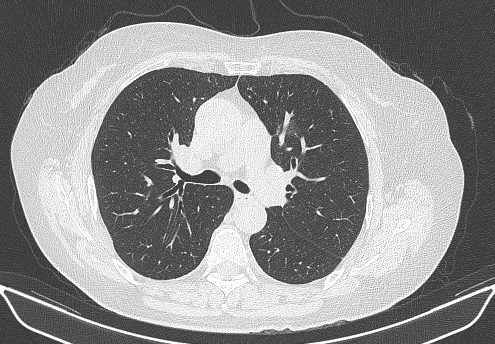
CT of the lungs, axial slice at the level of the middle lung zones, lung window (level -600, width 1500 HU).
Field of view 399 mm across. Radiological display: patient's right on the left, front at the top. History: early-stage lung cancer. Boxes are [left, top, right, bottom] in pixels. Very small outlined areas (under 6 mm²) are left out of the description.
The outlined tumor is cut in three separate parts on this slice. The tumor lies within the mid left lung, toward the front. Part 1 measures about 1.5 x 1.1 cm. Part 2 measures about 7 x 4 mm. Part 3 measures about 5 x 4 mm. Part 1. Position: [287, 121, 298, 138]. Part 2. Its bounding box is [280, 134, 282, 141]. Part 3. It lies within [280, 130, 285, 132]. This is the known early-stage lung cancer.